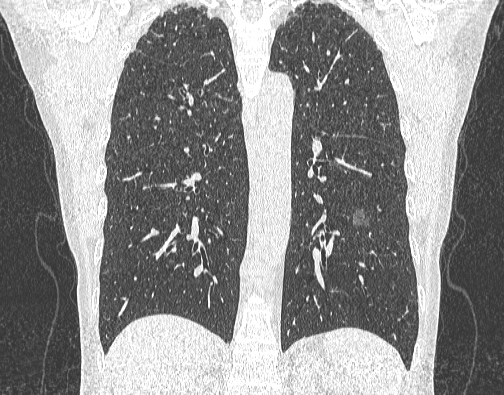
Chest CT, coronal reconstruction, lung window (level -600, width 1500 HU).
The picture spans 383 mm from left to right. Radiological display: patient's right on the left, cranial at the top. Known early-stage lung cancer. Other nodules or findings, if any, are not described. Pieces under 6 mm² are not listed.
- Findings: A nodule is seen in the left lung, surrounded by aerated lung; it measures about 21 by 15 mm here.
- Impression: This is the known early-stage lung cancer.